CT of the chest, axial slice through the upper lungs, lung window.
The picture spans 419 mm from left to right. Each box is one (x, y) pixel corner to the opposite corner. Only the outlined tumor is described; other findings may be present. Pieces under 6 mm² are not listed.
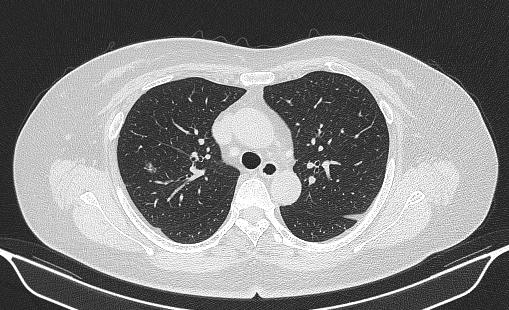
Findings: This slice shows a nodule within the upper right lung, with aerated lung around it, about 11 by 8 mm. Its bounding box is (145, 163) to (156, 173).
Conclusion: Primary lung cancer should be considered.